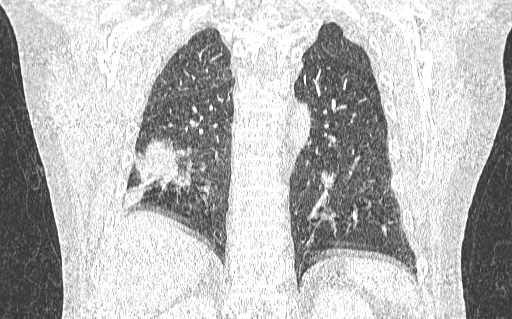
Chest CT, coronal reformatted image, lung window (level -600, width 1500 HU).
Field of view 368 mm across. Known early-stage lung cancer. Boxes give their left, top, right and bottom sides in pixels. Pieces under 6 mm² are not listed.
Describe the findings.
This plane shows a solid mass within the right lung, about 46 by 30 mm. This is the known early-stage lung cancer.
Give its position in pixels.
Its bounding box is left=129, top=141, right=177, bottom=194.